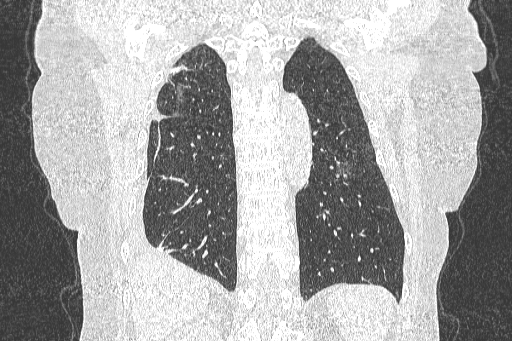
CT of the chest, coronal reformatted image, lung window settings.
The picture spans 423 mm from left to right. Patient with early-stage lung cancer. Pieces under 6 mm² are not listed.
This plane shows a nodule in the left lung, surrounded by aerated lung, about 2.0 x 1.7 cm. This is the known early-stage lung cancer.